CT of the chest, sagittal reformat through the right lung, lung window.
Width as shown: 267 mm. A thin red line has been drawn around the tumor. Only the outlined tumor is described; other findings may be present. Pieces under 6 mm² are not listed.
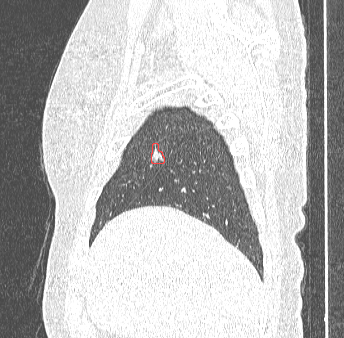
A nodule is seen in the right lung, surrounded by aerated lung; it measures about 1.6 x 1.0 cm here. Primary lung cancer should be considered.